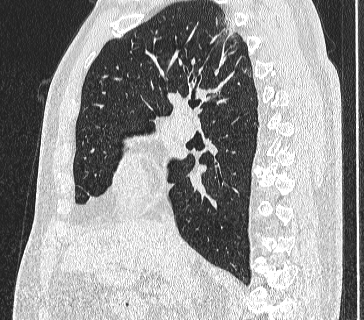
Chest CT, sagittal reformat of the right lung, lung window settings.
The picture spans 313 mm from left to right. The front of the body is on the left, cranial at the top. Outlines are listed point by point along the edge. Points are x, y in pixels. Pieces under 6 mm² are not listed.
This plane shows a nodule within the upper right lung, toward the back, about 34 x 25 mm. Its outline runs through 217,13 227,15 229,22 239,33 239,37 233,43 232,47 228,50 225,50 224,48 214,48 217,40 217,35 214,32 214,27 217,26 217,22 215,21. Primary lung cancer should be considered.